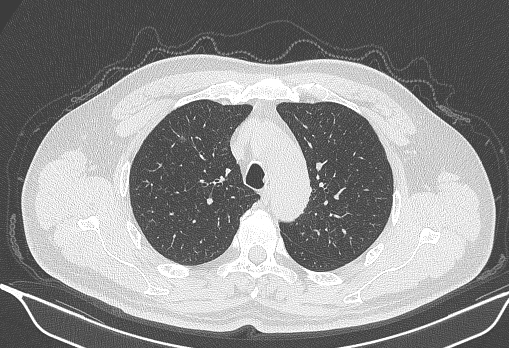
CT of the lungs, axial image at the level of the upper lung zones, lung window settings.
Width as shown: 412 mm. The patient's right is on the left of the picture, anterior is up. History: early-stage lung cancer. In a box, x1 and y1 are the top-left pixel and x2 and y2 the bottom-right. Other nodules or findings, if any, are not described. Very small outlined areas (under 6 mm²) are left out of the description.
Findings: This slice shows a nodule in the upper right lung, surrounded by aerated lung, toward the front, about 9 x 7 mm. This slice lies near the lower end of the tumor. Location on the image: x1=177 y1=132 x2=185 y2=141.